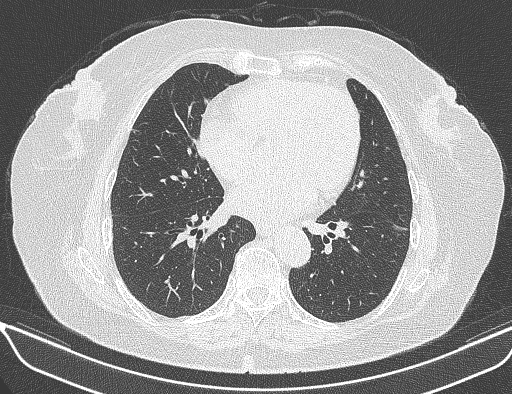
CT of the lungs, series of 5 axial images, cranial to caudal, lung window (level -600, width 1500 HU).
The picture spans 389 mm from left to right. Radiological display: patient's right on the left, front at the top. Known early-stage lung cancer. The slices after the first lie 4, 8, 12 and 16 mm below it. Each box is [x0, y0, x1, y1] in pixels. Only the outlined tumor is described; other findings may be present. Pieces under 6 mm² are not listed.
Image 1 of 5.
This slice shows a nodule within the left lung, about 15 x 10 mm. Position: [391, 221, 407, 235].
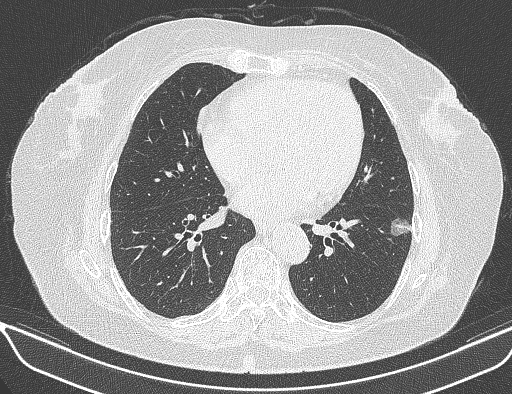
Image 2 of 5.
The nodule measures about 17 by 16 mm here.
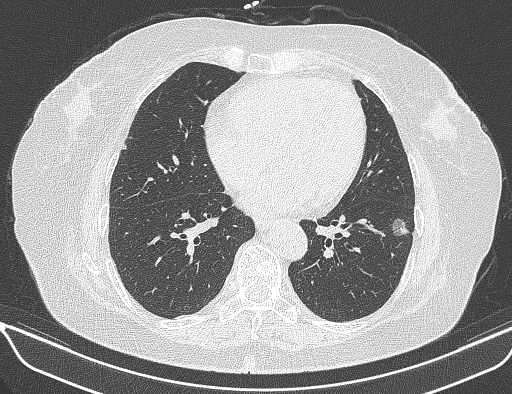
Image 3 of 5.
This slice shows a nodule within the left lung, with aerated lung around it, about 18 by 15 mm.
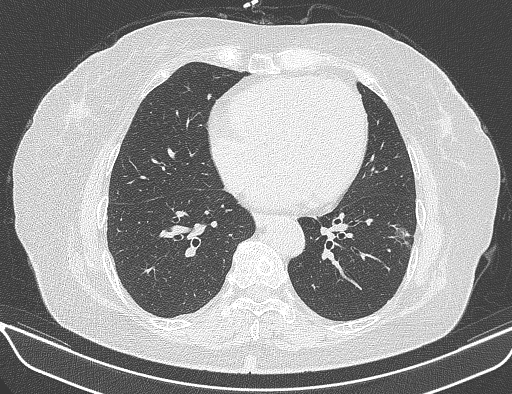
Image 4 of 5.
Nodule in the lower left lung, surrounded by aerated lung, about 18 x 12 mm in this plane.
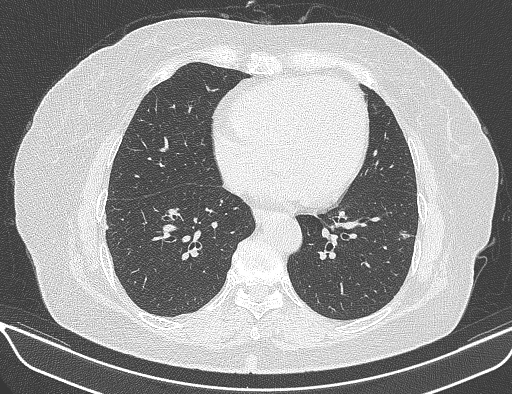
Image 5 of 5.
It measures about 12 by 10 mm on this slice. It lies within [398, 228, 411, 242].
Summary: Nodule measuring 17 by 16 mm on its widest slice and 24 mm from top to bottom, volume about 2.5 mL. This is the known early-stage lung cancer.